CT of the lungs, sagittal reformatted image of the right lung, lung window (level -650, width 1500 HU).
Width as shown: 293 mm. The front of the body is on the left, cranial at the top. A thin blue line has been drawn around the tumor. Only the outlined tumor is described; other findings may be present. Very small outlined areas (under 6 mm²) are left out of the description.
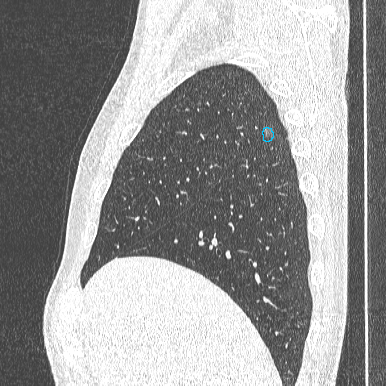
On this image: A nodule is seen in the right lung, surrounded by aerated lung, toward the back; it measures about 10 by 8 mm here.
Summary: Suspicious for primary lung cancer.